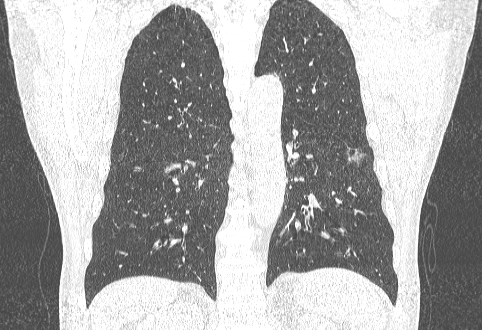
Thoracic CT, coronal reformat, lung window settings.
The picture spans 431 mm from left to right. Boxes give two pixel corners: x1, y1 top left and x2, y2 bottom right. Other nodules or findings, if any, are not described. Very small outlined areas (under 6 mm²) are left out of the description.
There is a nodule within the mid left lung, with aerated lung around it, measuring about 22 by 19 mm on this plane. It lies within x1=343 y1=149 x2=364 y2=167. Primary lung cancer should be considered.